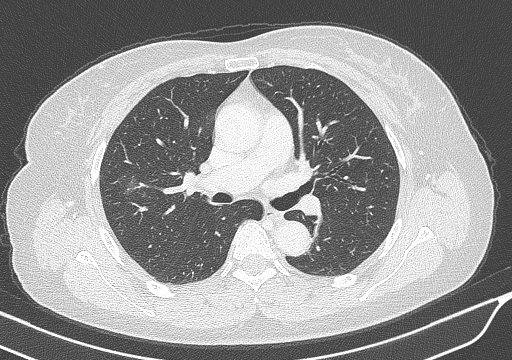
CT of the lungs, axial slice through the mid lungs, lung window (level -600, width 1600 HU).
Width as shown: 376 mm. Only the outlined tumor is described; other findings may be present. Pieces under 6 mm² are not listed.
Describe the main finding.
There is a nodule within the mid right lung, with aerated lung around it, measuring about 2.2 x 1.9 cm on this slice. Suspicious for primary lung cancer.